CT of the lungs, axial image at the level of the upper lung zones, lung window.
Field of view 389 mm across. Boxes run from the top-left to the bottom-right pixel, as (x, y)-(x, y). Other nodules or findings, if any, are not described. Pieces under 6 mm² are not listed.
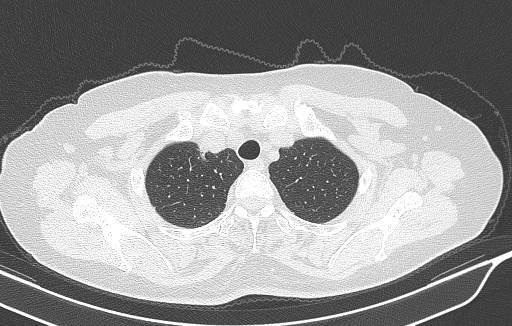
Findings: A nodule is seen in the upper right lung; it measures about 12 x 8 mm here. Position: (197, 150)-(208, 163).
IMPRESSION: Primary lung cancer should be considered.